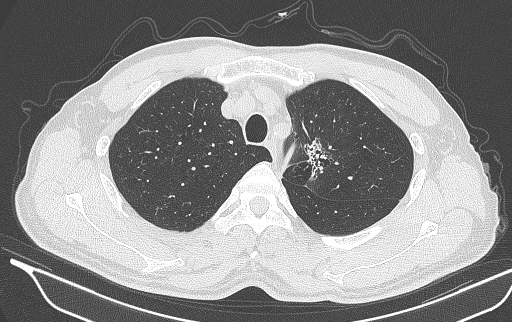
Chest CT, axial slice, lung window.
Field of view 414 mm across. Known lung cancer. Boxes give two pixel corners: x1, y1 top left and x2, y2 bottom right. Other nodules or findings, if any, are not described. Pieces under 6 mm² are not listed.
On this image: The outlined tumor is cut in two separate parts on this slice. The tumor lies in the upper left lung, surrounded by aerated lung. Part 1 measures about 35 by 22 mm. Part 2 measures about 6 by 6 mm. Part 1. It lies within x1=303 y1=140 x2=327 y2=182. Part 2. Position: x1=303 y1=164 x2=308 y2=169.
Impression: In keeping with the known lung cancer.